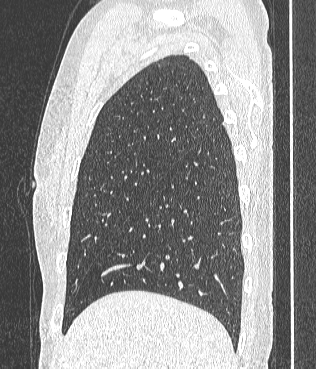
Thoracic CT, sagittal reconstruction through the right lung, lung window settings.
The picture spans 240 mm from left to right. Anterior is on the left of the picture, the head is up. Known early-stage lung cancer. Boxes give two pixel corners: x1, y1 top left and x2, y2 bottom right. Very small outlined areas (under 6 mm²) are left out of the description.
Findings: Nodule within the upper right lung, about 6 x 6 mm in this plane. Only the margin of the tumor lies in this plane. It lies within x1=158 y1=62 x2=164 y2=67.